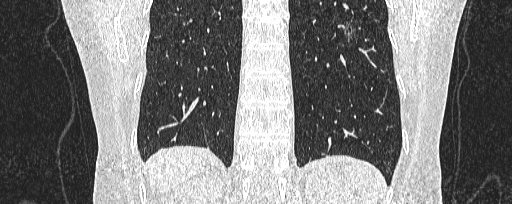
CT of the chest, coronal reformatted image, lung window (level -500, width 1400 HU).
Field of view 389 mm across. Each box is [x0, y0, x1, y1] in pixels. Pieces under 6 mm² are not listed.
FINDINGS: A nodule is seen within the upper left lung, with aerated lung around it; it measures about 1.8 x 1.1 cm here. Position: [342, 21, 356, 42].
IMPRESSION: Primary lung cancer should be considered.